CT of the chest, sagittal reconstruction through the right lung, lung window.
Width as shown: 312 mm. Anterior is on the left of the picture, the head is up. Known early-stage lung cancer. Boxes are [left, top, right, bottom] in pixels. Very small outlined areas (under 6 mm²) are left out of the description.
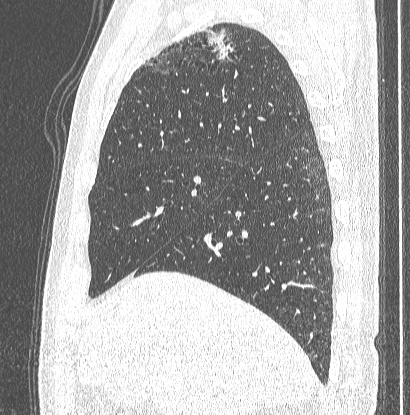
Nodule within the upper right lung, with aerated lung around it, about 2.7 x 2.0 cm in this plane. Position: [207, 30, 232, 61]. This is the known early-stage lung cancer.